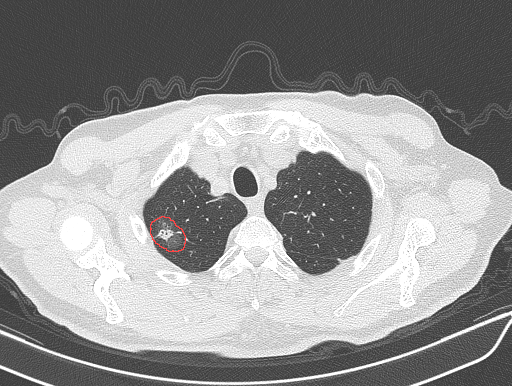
CT of the lungs, axial slice at the level of the upper lung zones, lung window (level -600, width 1600 HU).
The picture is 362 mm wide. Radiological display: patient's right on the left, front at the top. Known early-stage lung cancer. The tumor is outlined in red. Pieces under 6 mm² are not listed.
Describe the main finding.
A nodule is seen in the upper right lung; it measures about 28 by 19 mm here. This is the known early-stage lung cancer.